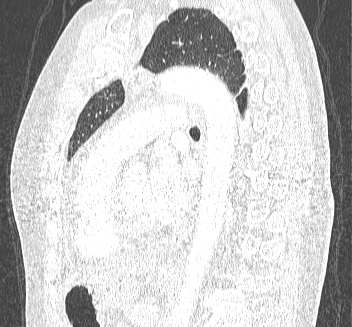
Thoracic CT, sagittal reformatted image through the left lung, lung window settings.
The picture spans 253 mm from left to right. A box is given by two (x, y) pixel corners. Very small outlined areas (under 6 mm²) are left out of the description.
FINDINGS: This plane shows a lesion within the lower left lung, posteriorly, about 1.2 x 1.1 cm. Only the margin of the tumor lies in this plane. It lies within (231, 192)-(244, 206).